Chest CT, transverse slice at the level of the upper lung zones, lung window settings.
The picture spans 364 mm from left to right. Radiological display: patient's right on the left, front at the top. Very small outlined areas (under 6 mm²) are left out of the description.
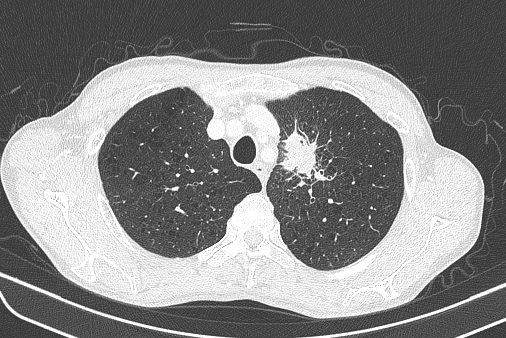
{"findings": "This slice shows a mass in the upper left lung, about 3.5 x 2.9 cm.", "impression": "Suspicious for primary lung cancer."}